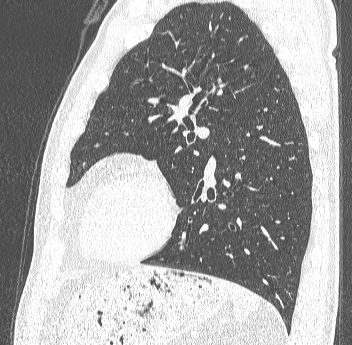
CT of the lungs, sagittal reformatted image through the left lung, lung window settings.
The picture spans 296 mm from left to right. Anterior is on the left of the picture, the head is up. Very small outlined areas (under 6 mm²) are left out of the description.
Findings: A nodule is seen in the upper left lung, surrounded by aerated lung; it measures about 16 by 8 mm here. Only the margin of the tumor lies in this plane.